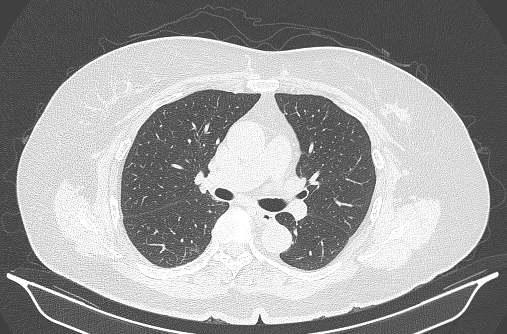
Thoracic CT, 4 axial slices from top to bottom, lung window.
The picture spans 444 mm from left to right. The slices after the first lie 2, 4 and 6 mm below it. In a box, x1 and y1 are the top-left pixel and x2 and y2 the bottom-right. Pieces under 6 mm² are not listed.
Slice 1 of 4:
There is a nodule in the mid right lung, posteriorly, measuring about 8 by 8 mm on this slice. Its bounding box is x1=191 y1=247 x2=199 y2=254.
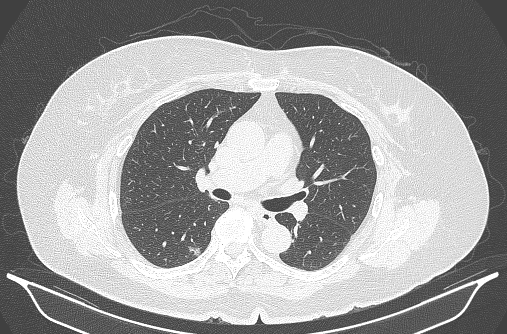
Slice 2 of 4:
At this level it is about 1.3 x 1.1 cm. Position: x1=188 y1=245 x2=201 y2=257.
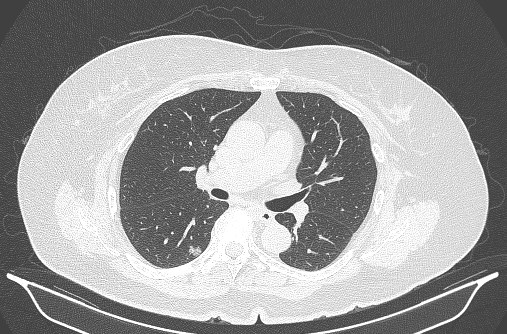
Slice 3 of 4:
It measures about 13 x 11 mm on this slice. Position: x1=188 y1=245 x2=201 y2=257.
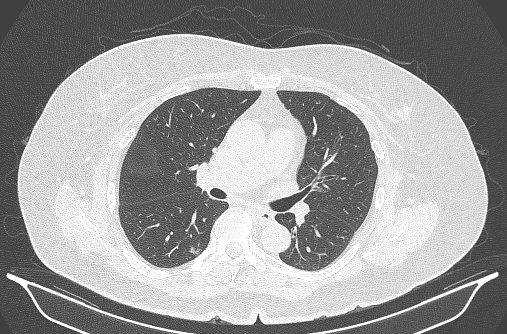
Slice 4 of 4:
It measures about 12 by 8 mm on this slice. It lies within x1=189 y1=247 x2=201 y2=254.
Summary: Nodule measuring 1.3 x 1.1 cm on its widest slice and 10 mm from top to bottom, volume about 0.61 mL. Concerning for primary lung cancer.